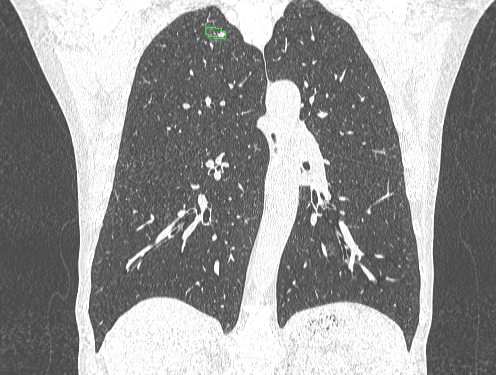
Chest CT, coronal reformatted image, lung window (level -700, width 1500 HU).
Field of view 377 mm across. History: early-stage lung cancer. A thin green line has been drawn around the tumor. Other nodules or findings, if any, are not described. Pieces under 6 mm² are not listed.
On this image: Nodule within the upper right lung, about 16 x 8 mm in this plane.
IMPRESSION: This is the known early-stage lung cancer.